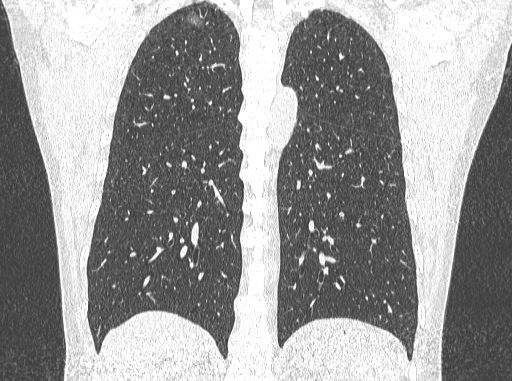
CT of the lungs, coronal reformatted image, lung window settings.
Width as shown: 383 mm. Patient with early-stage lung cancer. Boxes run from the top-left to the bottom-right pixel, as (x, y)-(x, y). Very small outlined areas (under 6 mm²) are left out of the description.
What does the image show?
There is a nodule within the upper right lung, with aerated lung around it, measuring about 16 x 14 mm on this plane. This is the known early-stage lung cancer.
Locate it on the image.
It lies within (185, 9)-(204, 28).